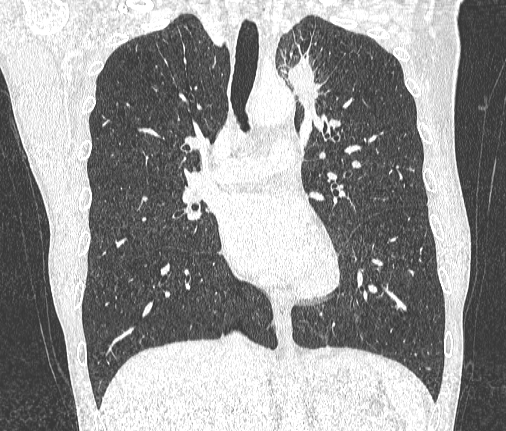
Chest CT, coronal reformatted image, lung window settings.
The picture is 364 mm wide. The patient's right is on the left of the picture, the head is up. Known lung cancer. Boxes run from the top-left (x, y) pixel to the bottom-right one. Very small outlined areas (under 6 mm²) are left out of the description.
On this image: A mass is seen within the upper left lung; it measures about 4.7 x 3.0 cm here. Position: (278, 53) to (323, 113).
IMPRESSION: This is the known lung cancer.